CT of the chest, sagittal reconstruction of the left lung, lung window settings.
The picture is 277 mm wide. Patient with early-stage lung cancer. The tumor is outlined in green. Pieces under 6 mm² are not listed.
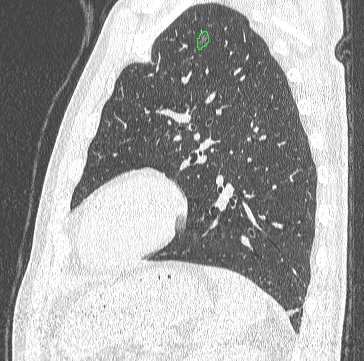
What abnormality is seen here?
This plane shows a nodule within the upper left lung, with aerated lung around it, about 14 by 8 mm. This is the known early-stage lung cancer.